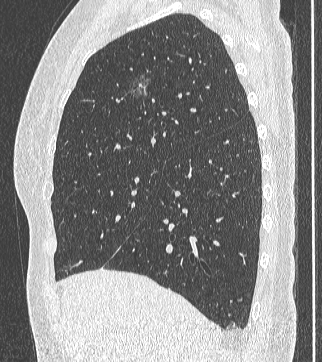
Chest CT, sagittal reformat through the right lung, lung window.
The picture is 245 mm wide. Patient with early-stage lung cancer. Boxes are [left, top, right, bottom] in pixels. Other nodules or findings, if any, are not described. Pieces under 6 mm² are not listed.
On this image: A nodule is seen within the upper right lung, with aerated lung around it; it measures about 23 by 19 mm here. It lies within [129, 71, 150, 99].
Summary: This is the known early-stage lung cancer.